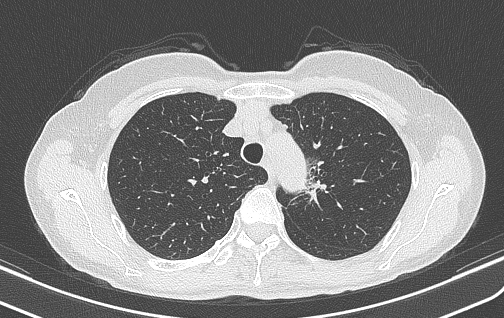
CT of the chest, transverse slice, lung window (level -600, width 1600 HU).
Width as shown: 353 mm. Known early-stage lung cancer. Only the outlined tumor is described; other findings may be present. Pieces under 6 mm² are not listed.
Mass within the upper left lung, about 32 x 24 mm in this plane. In keeping with the known early-stage lung cancer.